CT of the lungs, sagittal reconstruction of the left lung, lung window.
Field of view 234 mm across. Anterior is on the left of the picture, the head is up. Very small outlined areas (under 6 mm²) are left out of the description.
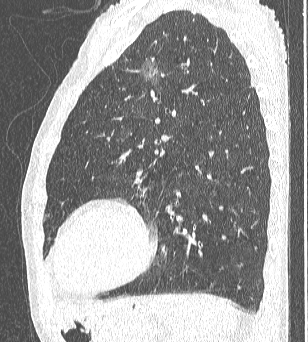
On this image: This plane shows a nodule in the upper left lung, surrounded by aerated lung, about 22 by 18 mm.
Conclusion: Concerning for primary lung cancer.